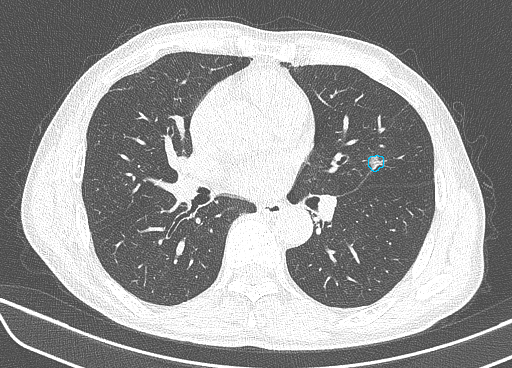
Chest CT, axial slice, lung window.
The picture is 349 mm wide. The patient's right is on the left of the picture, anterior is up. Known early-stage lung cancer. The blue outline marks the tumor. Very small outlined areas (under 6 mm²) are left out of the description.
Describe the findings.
Nodule within the mid left lung, with aerated lung around it, about 1.1 x 1.0 cm in this plane. In keeping with the known early-stage lung cancer.